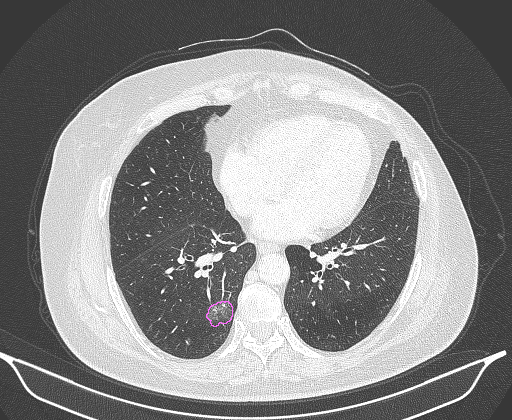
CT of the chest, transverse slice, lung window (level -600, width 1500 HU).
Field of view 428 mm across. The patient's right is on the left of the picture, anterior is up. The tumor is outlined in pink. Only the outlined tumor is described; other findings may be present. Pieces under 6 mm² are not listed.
On this image: Nodule within the right lung, toward the back, about 2.3 x 1.9 cm in this plane.
Conclusion: Primary lung cancer should be considered.